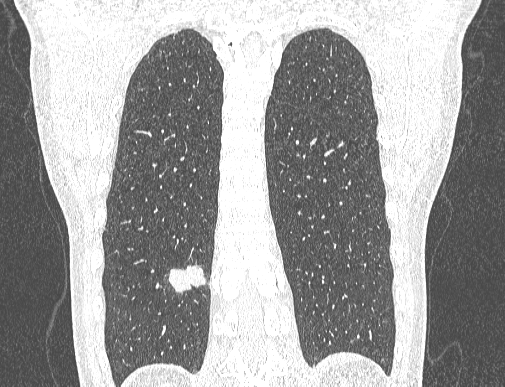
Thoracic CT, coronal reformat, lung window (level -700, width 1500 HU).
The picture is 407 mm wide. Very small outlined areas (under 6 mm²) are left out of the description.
This plane shows a solid mass within the lower right lung, with aerated lung around it, about 3.2 x 2.7 cm. Primary lung cancer should be considered.